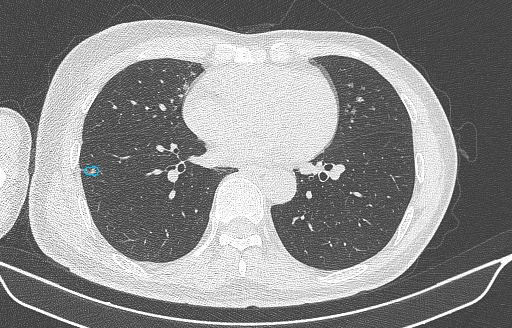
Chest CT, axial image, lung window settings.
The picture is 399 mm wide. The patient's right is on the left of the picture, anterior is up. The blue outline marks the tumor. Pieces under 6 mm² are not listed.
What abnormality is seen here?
A nodule is seen in the right lung, surrounded by aerated lung; it measures about 10 x 6 mm here. This slice lies near the upper end of the tumor.